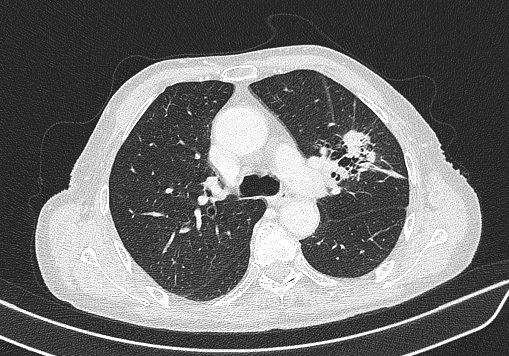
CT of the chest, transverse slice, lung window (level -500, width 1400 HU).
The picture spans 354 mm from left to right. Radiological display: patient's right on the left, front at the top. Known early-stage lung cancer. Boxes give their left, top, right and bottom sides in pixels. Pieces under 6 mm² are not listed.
FINDINGS: This slice shows a mass within the mid left lung, about 3.7 x 3.2 cm. Location on the image: left=335, top=129, right=379, bottom=177.
Conclusion: This is the known early-stage lung cancer.